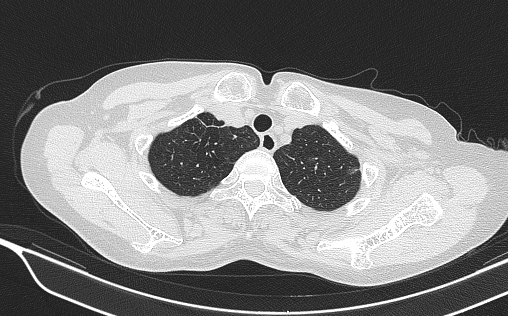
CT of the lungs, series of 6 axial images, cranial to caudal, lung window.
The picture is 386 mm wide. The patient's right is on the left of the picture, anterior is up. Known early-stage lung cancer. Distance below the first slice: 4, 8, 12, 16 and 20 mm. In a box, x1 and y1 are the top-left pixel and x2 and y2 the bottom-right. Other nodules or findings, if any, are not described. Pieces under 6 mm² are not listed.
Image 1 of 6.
A nodule is seen within the upper left lung; it measures about 11 by 11 mm here. This slice lies near the upper end of the tumor. Its bounding box is x1=347 y1=163 x2=360 y2=176.
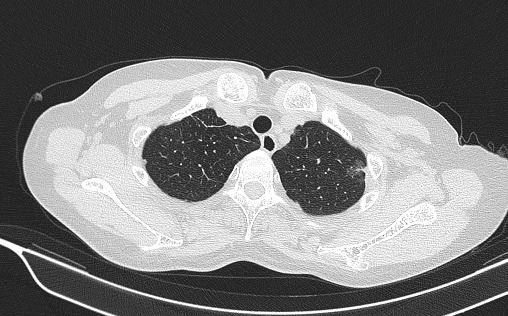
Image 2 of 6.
The nodule measures about 19 x 15 mm here. Location on the image: x1=347 y1=159 x2=366 y2=182.
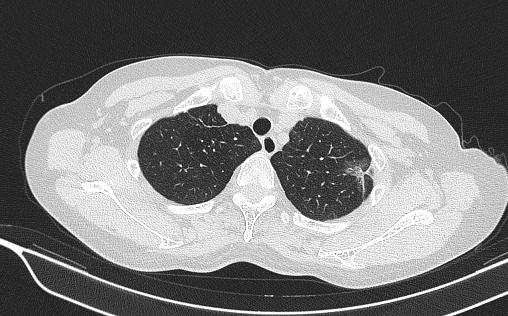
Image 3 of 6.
This slice shows a nodule within the upper left lung, about 2.5 x 2.1 cm. Location on the image: x1=344 y1=158 x2=372 y2=190.
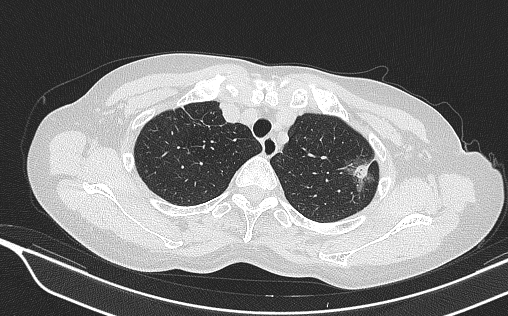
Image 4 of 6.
It measures about 2.8 x 2.7 cm on this slice. Position: x1=343 y1=157 x2=376 y2=191.
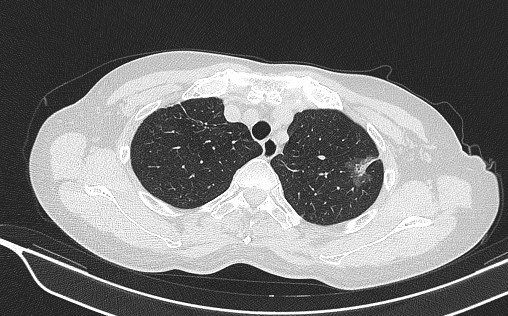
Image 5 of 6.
This slice shows a nodule in the upper left lung, surrounded by aerated lung, about 27 by 24 mm. Location on the image: x1=345 y1=156 x2=377 y2=186.
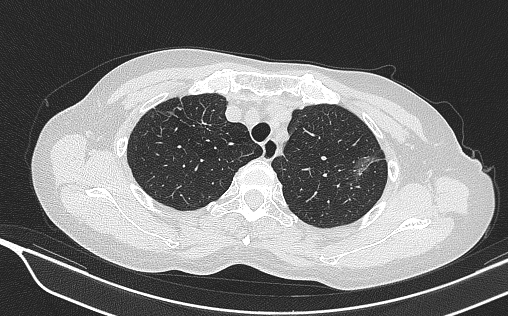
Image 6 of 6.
At this level it is about 26 by 19 mm. Its bounding box is x1=345 y1=156 x2=377 y2=183.
Conclusion: The nodule measures 28 by 27 mm at its widest and spans 29 mm craniocaudally. In keeping with the known early-stage lung cancer.